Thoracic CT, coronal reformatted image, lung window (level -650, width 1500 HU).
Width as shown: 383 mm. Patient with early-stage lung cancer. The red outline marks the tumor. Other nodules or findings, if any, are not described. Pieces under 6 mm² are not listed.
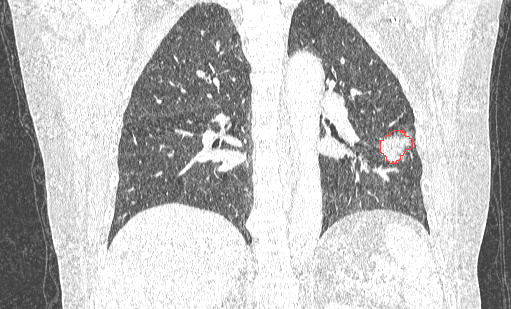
- Findings: There is a solid lesion within the left lung, with aerated lung around it, measuring about 25 by 23 mm on this plane.
- Impression: In keeping with the known early-stage lung cancer.